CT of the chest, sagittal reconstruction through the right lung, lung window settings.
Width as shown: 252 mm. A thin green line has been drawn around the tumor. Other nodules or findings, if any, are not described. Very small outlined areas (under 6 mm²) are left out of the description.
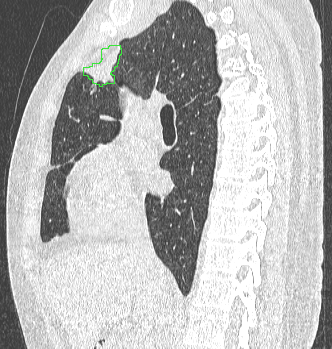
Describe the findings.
There is a solid nodule in the upper right lung, toward the front, measuring about 3.5 x 2.5 cm on this plane. Suspicious for primary lung cancer.